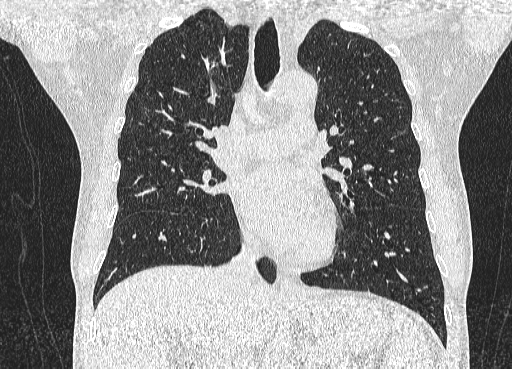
Thoracic CT, coronal reconstruction, lung window settings.
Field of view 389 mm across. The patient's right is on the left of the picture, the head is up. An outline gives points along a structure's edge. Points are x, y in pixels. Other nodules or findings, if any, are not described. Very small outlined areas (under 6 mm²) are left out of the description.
- Findings: There is a nodule in the upper right lung, surrounded by aerated lung, measuring about 17 x 7 mm on this plane. Only the margin of the tumor lies in this plane.
- Position: 209,62 214,63 215,69 214,71 211,70 210,71 210,83 208,83 208,70 209,69 208,63.